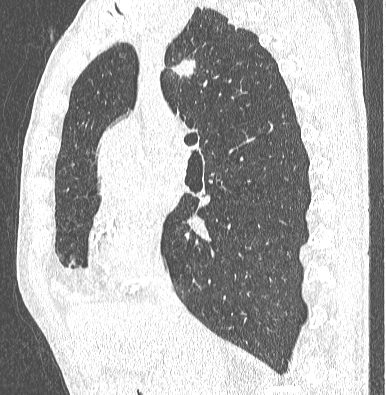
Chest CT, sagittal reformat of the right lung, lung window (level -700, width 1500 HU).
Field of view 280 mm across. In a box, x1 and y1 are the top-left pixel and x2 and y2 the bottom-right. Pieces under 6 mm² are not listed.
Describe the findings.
There is a nodule within the upper right lung, measuring about 19 x 16 mm on this plane. Primary lung cancer should be considered.
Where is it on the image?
Position: x1=173 y1=59 x2=196 y2=78.